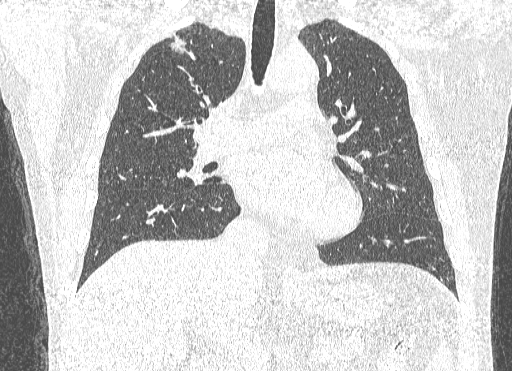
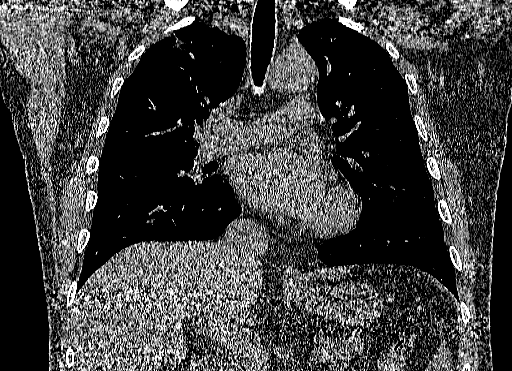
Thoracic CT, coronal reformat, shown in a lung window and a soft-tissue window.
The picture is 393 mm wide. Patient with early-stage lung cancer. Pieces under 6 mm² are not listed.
Nodule in the upper right lung, surrounded by aerated lung, about 1.6 x 1.5 cm in this plane. In keeping with the known early-stage lung cancer.